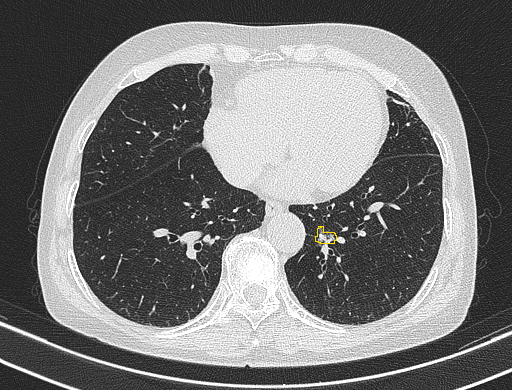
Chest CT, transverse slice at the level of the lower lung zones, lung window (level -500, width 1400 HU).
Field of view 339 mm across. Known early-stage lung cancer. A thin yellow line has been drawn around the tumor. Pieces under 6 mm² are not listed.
On this image: This slice shows a nodule in the lower left lung, surrounded by aerated lung, about 14 x 12 mm.
Impression: In keeping with the known early-stage lung cancer.